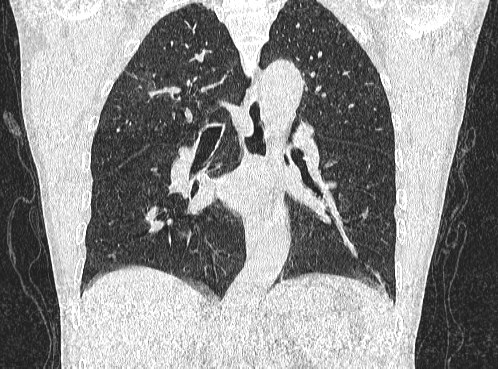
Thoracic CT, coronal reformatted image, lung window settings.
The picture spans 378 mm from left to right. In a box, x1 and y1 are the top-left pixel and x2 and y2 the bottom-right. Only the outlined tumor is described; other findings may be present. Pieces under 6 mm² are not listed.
This plane shows a lesion within the upper right lung, with aerated lung around it, about 4 x 4 mm. Only the margin of the tumor lies in this plane. It lies within x1=139 y1=86 x2=143 y2=90.